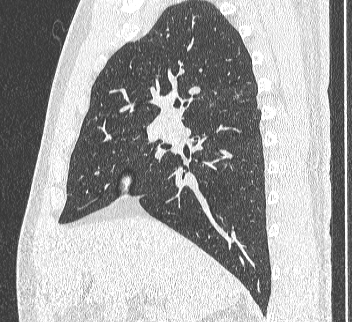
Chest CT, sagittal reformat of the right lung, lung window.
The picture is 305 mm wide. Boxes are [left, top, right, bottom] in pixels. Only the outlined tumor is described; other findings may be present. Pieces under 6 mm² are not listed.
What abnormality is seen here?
There is a nodule in the right lung, surrounded by aerated lung, posteriorly, measuring about 9 x 7 mm on this plane. This plane passes near the tumor's edge.
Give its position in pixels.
Position: [233, 92, 239, 101].